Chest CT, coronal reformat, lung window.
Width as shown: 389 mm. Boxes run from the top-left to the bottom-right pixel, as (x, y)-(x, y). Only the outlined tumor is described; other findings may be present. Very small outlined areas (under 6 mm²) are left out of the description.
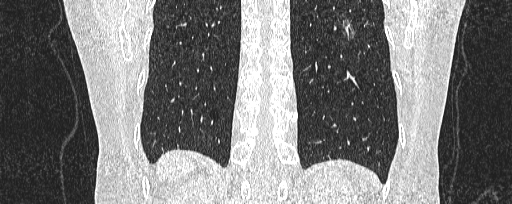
On this image: A nodule is seen within the upper left lung, with aerated lung around it; it measures about 19 by 14 mm here. Position: (342, 20)-(355, 42).
Summary: Suspicious for primary lung cancer.